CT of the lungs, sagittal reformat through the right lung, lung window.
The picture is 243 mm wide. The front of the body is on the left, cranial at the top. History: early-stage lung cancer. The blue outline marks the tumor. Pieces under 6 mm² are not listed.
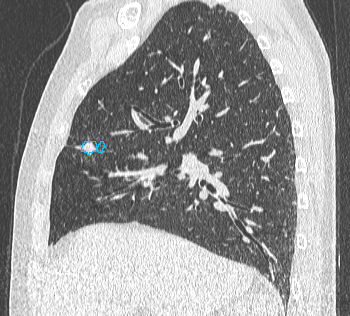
{"findings": "Two separate areas of tumor are outlined on this plane. The tumor lies in the mid right lung, surrounded by aerated lung, toward the front. Part 1 measures about 11 by 9 mm. Part 2 measures about 7 x 4 mm. Only the margin of the tumor lies in this plane."}